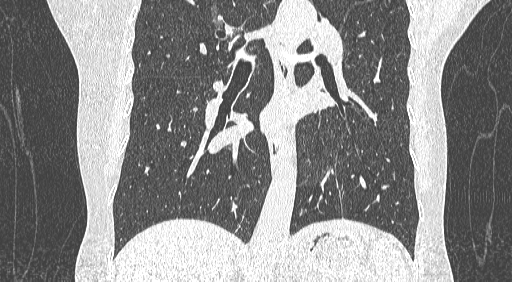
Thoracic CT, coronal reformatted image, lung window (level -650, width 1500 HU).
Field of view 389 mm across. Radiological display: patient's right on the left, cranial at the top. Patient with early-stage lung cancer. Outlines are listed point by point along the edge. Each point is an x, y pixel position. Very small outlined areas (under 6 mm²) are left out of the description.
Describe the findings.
Mass in the right lung, about 34 by 19 mm in this plane. In keeping with the known early-stage lung cancer.
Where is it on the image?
Outline: 212,7 216,8 218,19 224,26 225,24 231,24 233,26 243,24 244,32 239,33 239,38 233,45 229,44 231,37 229,35 224,35 224,29 217,27 212,16.